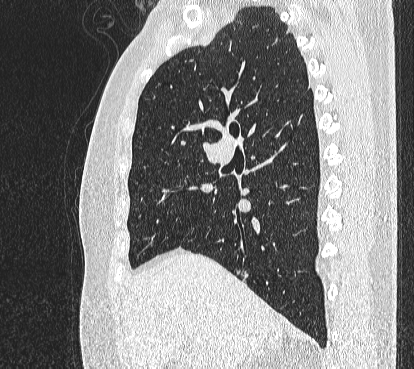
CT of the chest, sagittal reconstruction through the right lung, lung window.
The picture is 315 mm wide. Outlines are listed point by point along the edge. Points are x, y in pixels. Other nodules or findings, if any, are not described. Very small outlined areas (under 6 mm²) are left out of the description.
Nodule within the lower right lung, about 12 x 10 mm in this plane. Its outline runs through (238, 269) (240, 271) (245, 270) (250, 274) (250, 277) (246, 278) (245, 282) (242, 279) (242, 276) (240, 274) (239, 277) (237, 274). Suspicious for primary lung cancer.